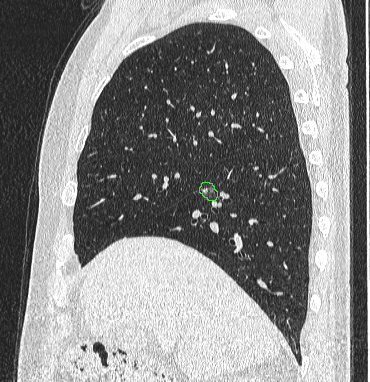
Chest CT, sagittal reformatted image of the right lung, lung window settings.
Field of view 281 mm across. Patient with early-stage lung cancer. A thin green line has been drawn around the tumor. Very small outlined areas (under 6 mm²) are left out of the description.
Findings: This plane shows a nodule within the mid right lung, with aerated lung around it, about 16 by 11 mm.
IMPRESSION: In keeping with the known early-stage lung cancer.